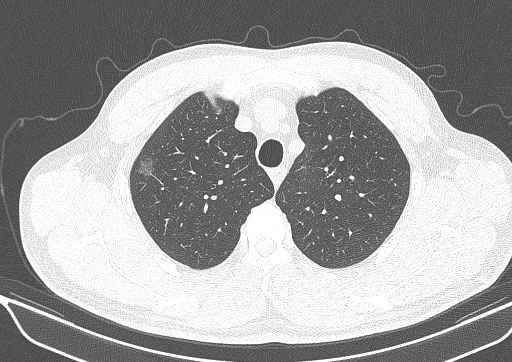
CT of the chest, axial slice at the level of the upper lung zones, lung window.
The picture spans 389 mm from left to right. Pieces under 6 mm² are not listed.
- Findings: There is a ground-glass nodule within the upper right lung, with aerated lung around it, measuring about 1.7 x 1.5 cm on this slice.
- Impression: Suspicious for primary lung cancer.